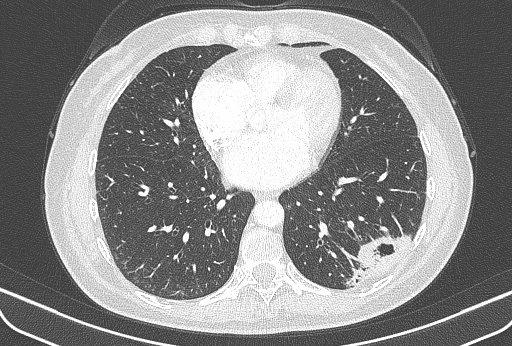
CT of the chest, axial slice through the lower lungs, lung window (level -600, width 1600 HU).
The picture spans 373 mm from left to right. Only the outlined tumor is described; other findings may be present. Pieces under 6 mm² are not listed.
This slice shows a mass within the lower left lung, posteriorly, about 5.9 x 3.5 cm. Suspicious for primary lung cancer.